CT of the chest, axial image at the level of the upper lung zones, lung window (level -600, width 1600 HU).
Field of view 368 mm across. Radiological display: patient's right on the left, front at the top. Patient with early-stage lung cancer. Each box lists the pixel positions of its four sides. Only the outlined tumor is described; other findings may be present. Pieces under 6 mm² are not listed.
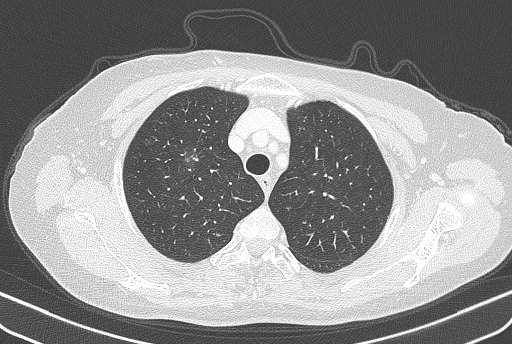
Findings: A nodule is seen within the upper right lung, with aerated lung around it; it measures about 14 x 13 mm here. It lies within left=182, top=151, right=200, bottom=166.
Conclusion: This is the known early-stage lung cancer.